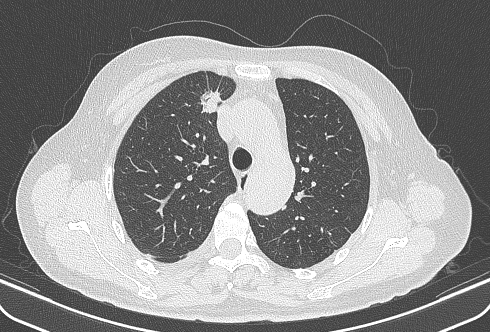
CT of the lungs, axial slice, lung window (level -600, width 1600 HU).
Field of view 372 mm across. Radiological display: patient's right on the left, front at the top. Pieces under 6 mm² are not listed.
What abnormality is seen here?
There is a solid nodule in the upper right lung, toward the front, measuring about 2.4 x 1.7 cm on this slice. Concerning for primary lung cancer.